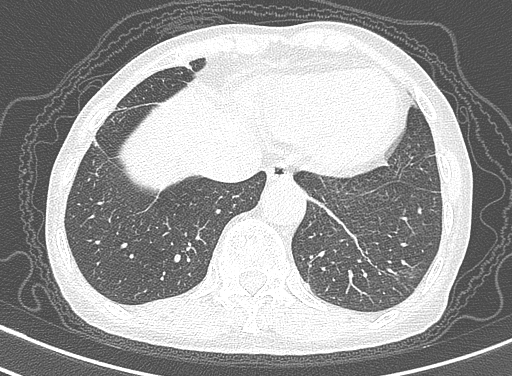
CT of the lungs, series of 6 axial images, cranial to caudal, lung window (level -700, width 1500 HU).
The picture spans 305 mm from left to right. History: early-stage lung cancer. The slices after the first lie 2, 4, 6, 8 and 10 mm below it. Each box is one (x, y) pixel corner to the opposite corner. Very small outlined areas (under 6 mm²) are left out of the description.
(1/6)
A nodule is seen within the lower left lung, with aerated lung around it, posteriorly; it measures about 9 x 8 mm here. The tumor is larger on the slices below. Location on the image: (400, 267) to (413, 279).
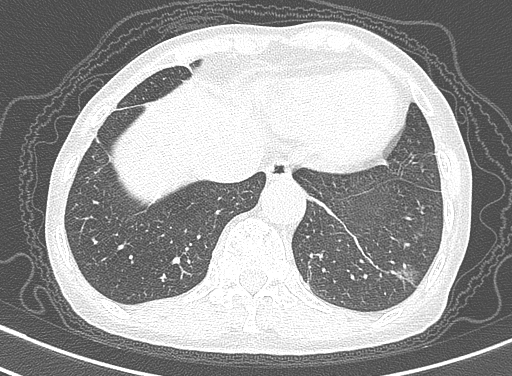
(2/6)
It measures about 1.3 x 1.1 cm on this slice. Its bounding box is (398, 264) to (417, 282).
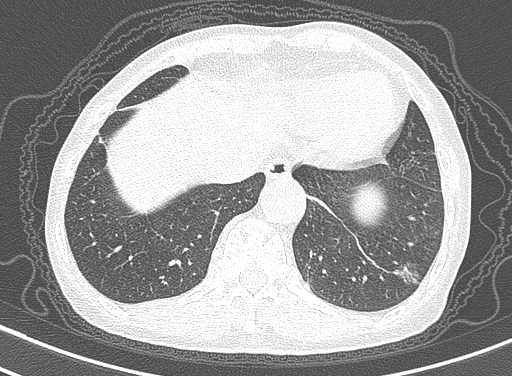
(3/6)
It measures about 15 by 14 mm on this slice. Location on the image: (396, 262) to (419, 284).
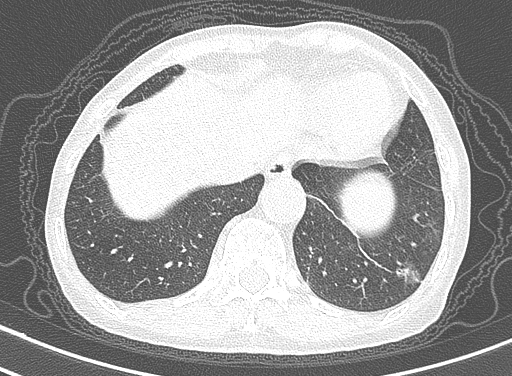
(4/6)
The nodule measures about 1.3 x 1.1 cm here. Position: (397, 264) to (418, 282).
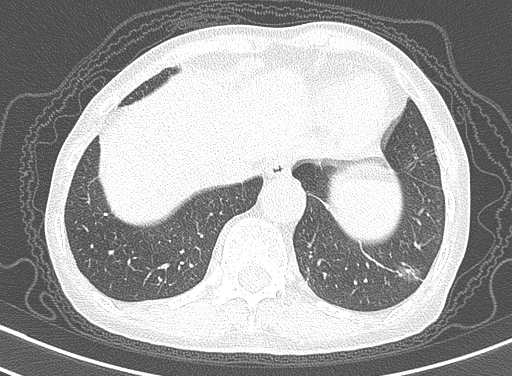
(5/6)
It measures about 13 x 10 mm on this slice. It lies within (397, 264) to (418, 281).
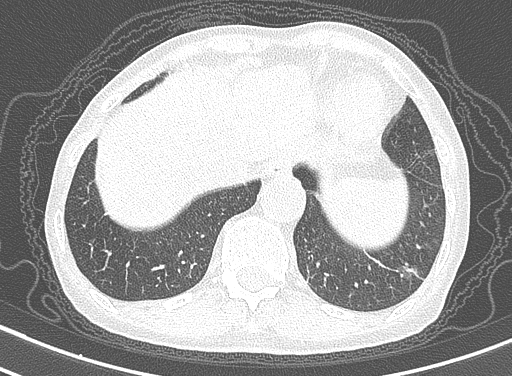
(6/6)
It measures about 11 by 10 mm on this slice. Location on the image: (400, 265) to (417, 278).
Conclusion: Nodule measuring 15 x 14 mm on its widest slice and 15 mm from top to bottom, volume about 1.2 mL. In keeping with the known early-stage lung cancer.